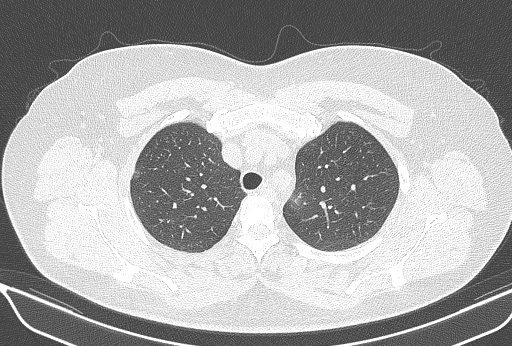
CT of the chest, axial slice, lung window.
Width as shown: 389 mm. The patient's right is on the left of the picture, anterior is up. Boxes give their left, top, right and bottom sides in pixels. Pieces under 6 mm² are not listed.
A nodule is seen in the upper right lung, surrounded by aerated lung, toward the back; it measures about 9 by 5 mm here. The tumor is larger on the slices above. Position: left=167, top=217, right=174, bottom=228.